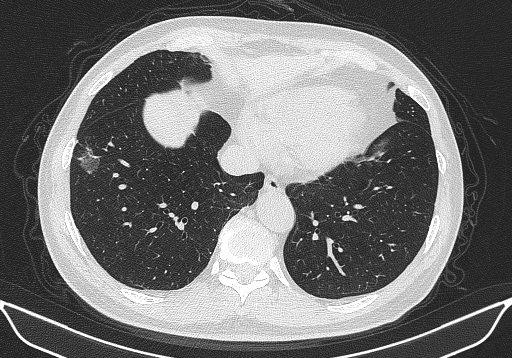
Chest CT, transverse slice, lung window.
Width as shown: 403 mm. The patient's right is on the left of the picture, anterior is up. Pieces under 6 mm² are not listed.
{"findings": "Nodule within the lower right lung, with aerated lung around it, about 23 by 16 mm in this plane.", "impression": "Concerning for primary lung cancer."}